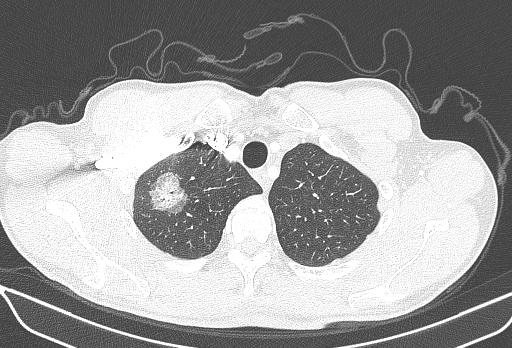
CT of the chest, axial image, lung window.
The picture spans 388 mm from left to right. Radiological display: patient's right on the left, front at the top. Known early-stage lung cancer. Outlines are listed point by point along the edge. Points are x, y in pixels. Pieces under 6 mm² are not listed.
- Findings: There is a mass in the upper right lung, surrounded by aerated lung, measuring about 34 by 29 mm on this slice.
- Position: Its edge follows 165,172 175,173 176,178 182,184 181,186 187,195 186,197 187,200 184,207 174,215 166,214 160,209 157,210 154,208 152,210 154,207 151,204 150,200 152,197 151,195 152,181 156,176.
- Impression: This is the known early-stage lung cancer.